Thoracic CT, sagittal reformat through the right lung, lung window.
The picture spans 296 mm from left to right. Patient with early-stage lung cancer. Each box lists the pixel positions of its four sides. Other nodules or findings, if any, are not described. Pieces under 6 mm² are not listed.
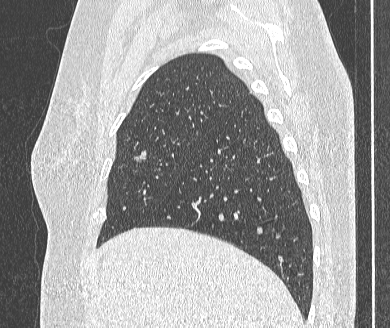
{"findings": "This plane shows a solid nodule in the mid right lung, surrounded by aerated lung, anteriorly, about 14 by 10 mm.", "position": "It lies within left=134, top=150, right=146, bottom=164.", "impression": "This is the known early-stage lung cancer."}